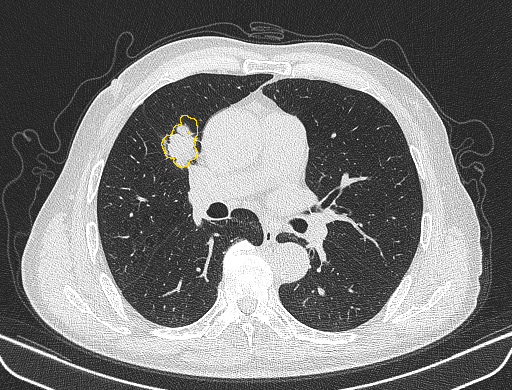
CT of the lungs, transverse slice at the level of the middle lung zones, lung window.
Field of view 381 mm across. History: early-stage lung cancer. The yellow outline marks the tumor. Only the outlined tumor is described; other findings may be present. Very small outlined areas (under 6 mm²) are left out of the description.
Findings: Solid mass within the mid right lung, with aerated lung around it, toward the front, about 3.8 x 2.7 cm in this plane.
IMPRESSION: In keeping with the known early-stage lung cancer.